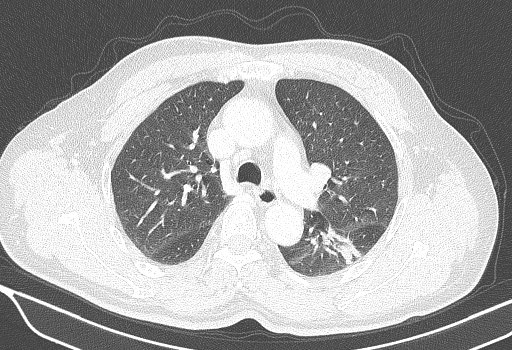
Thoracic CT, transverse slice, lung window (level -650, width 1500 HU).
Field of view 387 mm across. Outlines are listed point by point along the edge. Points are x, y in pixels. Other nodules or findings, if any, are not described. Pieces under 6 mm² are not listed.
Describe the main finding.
A mass is seen within the mid left lung, toward the back; it measures about 3.6 x 2.0 cm here. Suspicious for primary lung cancer.
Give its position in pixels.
Outline: 331,227 334,228 339,236 345,235 348,237 357,249 362,252 362,257 356,259 353,254 351,263 348,263 343,257 338,259 325,250 322,251 322,234 325,231 327,232.